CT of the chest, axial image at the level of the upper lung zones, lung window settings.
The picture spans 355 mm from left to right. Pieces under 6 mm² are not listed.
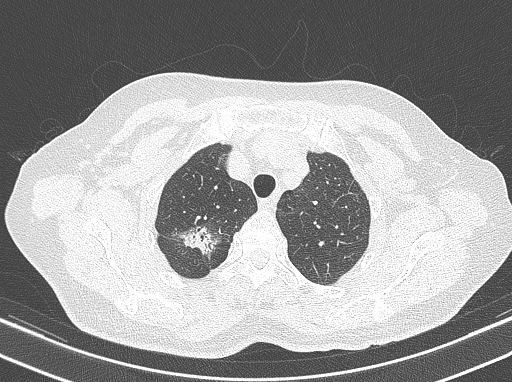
Description: A solid mass is seen in the upper right lung; it measures about 3.2 x 2.0 cm here.
IMPRESSION: Primary lung cancer should be considered.